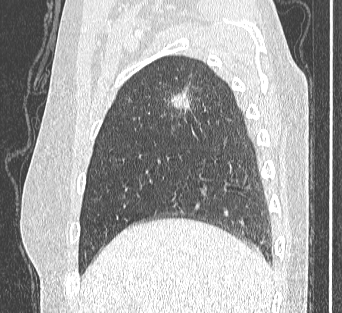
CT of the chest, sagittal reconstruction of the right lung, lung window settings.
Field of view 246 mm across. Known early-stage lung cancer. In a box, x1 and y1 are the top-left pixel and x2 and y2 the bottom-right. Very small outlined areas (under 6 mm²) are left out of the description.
FINDINGS: This plane shows a nodule in the right lung, surrounded by aerated lung, about 14 by 13 mm. This plane passes near the tumor's edge. Its bounding box is x1=174 y1=92 x2=189 y2=108.